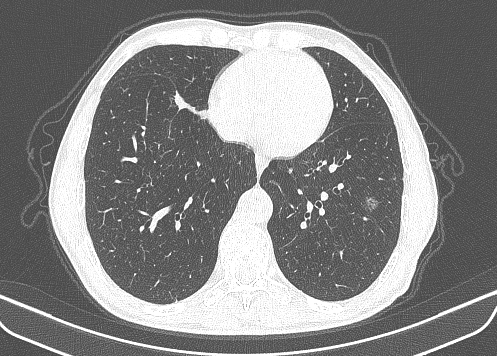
Chest CT, axial slice, lung window.
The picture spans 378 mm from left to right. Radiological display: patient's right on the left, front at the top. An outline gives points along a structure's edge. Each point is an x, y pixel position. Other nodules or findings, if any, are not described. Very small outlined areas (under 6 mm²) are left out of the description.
Description: A nodule is seen in the lower left lung, surrounded by aerated lung; it measures about 1.4 x 1.2 cm here. Its outline runs through 367,196 375,199 377,203 374,210 369,214 365,211 363,207 364,205 362,203.
IMPRESSION: Concerning for primary lung cancer.